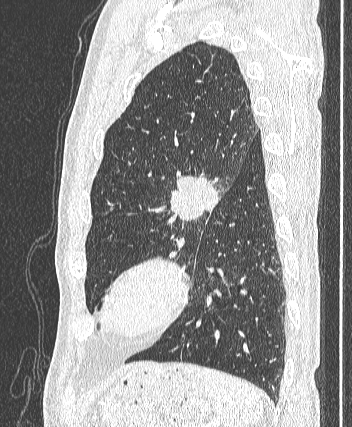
CT of the lungs, sagittal reformat of the left lung, lung window.
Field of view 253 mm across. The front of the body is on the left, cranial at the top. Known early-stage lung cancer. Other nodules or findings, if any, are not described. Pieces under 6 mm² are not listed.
On this image: Solid mass within the mid left lung, with aerated lung around it, about 3.6 x 3.3 cm in this plane.
IMPRESSION: In keeping with the known early-stage lung cancer.